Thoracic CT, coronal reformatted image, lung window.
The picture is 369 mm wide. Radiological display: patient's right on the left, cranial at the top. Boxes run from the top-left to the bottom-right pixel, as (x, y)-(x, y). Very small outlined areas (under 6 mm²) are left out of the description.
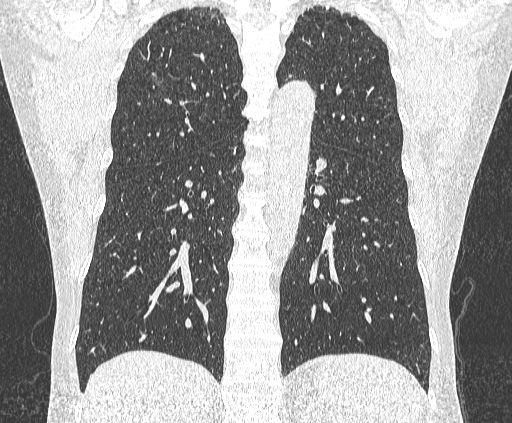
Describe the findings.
There is a nodule in the upper right lung, surrounded by aerated lung, measuring about 12 x 7 mm on this plane. Suspicious for primary lung cancer.
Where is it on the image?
Position: (149, 75)-(163, 85).